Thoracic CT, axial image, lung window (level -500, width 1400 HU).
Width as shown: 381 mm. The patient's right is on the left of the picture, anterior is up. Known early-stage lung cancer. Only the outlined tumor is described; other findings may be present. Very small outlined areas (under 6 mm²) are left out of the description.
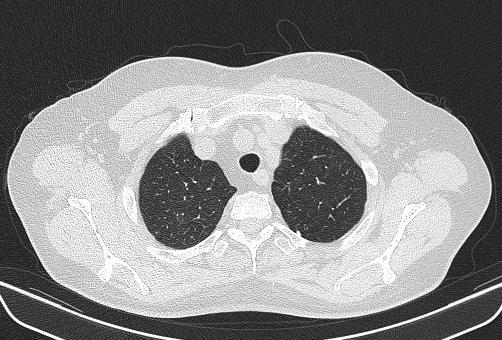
Nodule within the upper right lung, with aerated lung around it, posteriorly, about 16 x 12 mm in this plane. This is the known early-stage lung cancer.